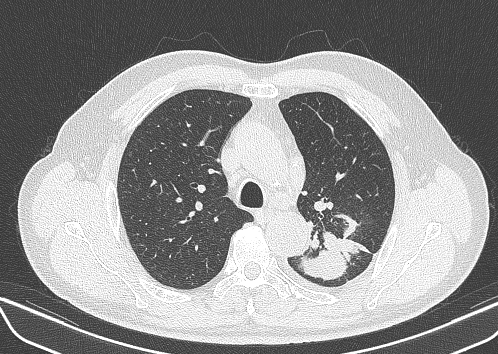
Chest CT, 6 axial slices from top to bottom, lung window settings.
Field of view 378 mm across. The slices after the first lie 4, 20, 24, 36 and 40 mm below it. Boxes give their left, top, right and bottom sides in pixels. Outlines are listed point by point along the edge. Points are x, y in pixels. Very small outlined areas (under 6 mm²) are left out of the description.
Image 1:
Two separate areas of tumor are outlined on this slice. The tumor lies in the upper left lung, posteriorly. Part 1 measures about 44 by 28 mm. Part 2 measures about 5 x 3 mm. This slice lies near the upper end of the tumor. Part 1. Outline: (343, 234) (359, 247) (355, 254) (344, 253) (343, 258) (351, 261) (351, 268) (335, 279) (326, 281) (317, 274) (310, 274) (307, 269) (309, 259) (318, 257) (322, 248) (325, 249) (340, 240). Part 2. Position: left=342, top=226, right=345, bottom=230.
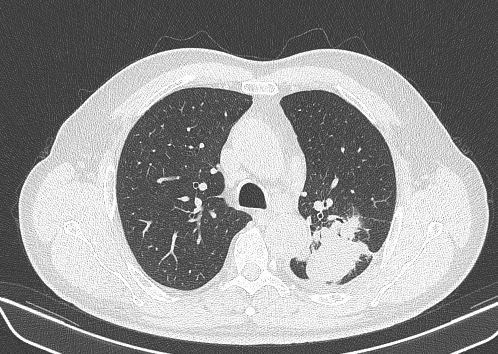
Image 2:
Solid mass in the left lung, posteriorly, about 58 by 45 mm in this plane.
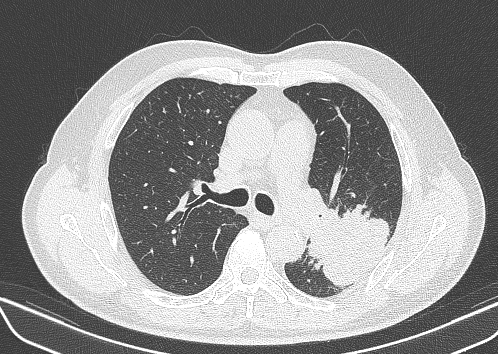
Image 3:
There is a solid mass within the mid left lung, toward the back, measuring about 68 by 62 mm on this slice.
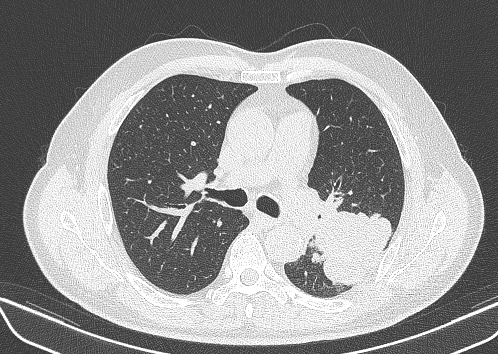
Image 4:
At this level it is about 6.7 x 6.5 cm.
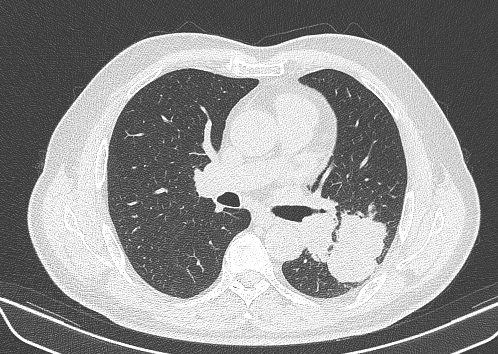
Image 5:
Solid mass within the mid left lung, posteriorly, about 70 x 62 mm in this plane.
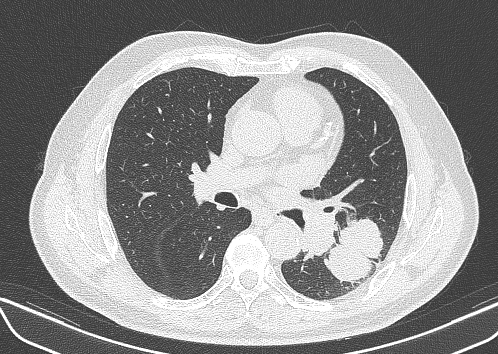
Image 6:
The solid mass measures about 66 x 55 mm here.
Summary: The solid mass measures 67 by 65 mm at its widest and spans 59 mm craniocaudally. Primary lung cancer should be considered.